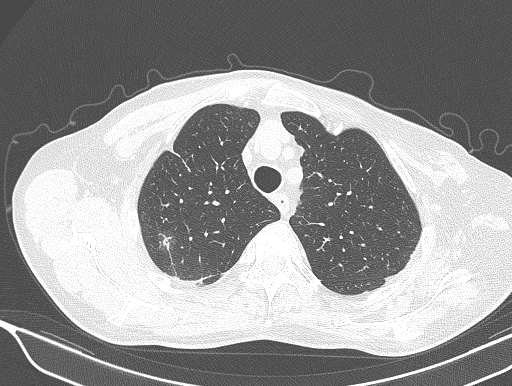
Chest CT, axial image at the level of the upper lung zones, lung window settings.
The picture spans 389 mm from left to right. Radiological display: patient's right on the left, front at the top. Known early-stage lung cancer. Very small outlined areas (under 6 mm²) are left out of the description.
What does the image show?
A nodule is seen within the upper right lung, with aerated lung around it, posteriorly; it measures about 1.7 x 1.3 cm here. This is the known early-stage lung cancer.